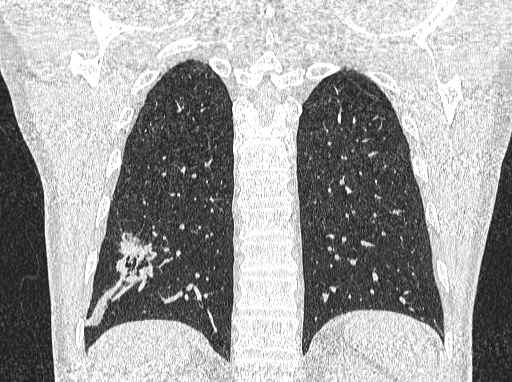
Chest CT, coronal reconstruction, lung window (level -500, width 1400 HU).
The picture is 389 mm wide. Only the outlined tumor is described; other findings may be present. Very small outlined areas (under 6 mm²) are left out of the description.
Description: There is a solid mass within the lower right lung, with aerated lung around it, measuring about 44 by 30 mm on this plane.
Conclusion: Primary lung cancer should be considered.